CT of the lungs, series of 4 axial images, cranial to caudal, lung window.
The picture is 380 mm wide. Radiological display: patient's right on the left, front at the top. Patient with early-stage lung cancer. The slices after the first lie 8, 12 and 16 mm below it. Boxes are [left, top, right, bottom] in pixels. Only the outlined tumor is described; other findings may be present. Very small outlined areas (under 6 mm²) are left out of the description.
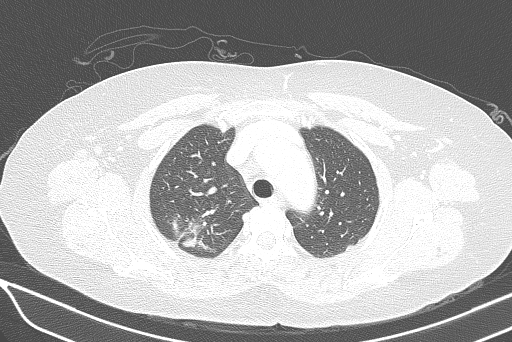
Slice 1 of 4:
The outlined tumor is cut in two separate parts on this slice. The tumor lies in the upper right lung, toward the back. Part 1 measures about 13 by 11 mm. Part 2 measures about 9 by 5 mm. This slice lies near the upper end of the tumor. Part 1. It lies within [187, 220, 201, 235]. Part 2. Location on the image: [185, 235, 196, 241].
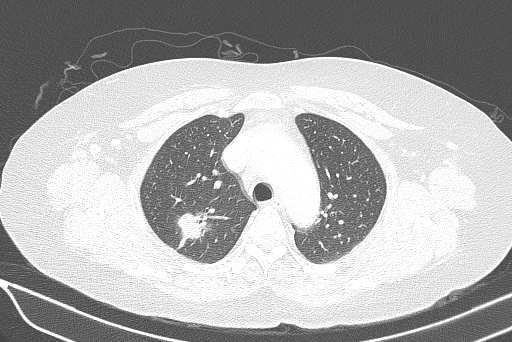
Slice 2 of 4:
Solid nodule in the upper right lung, surrounded by aerated lung, toward the back, about 25 by 20 mm in this plane.
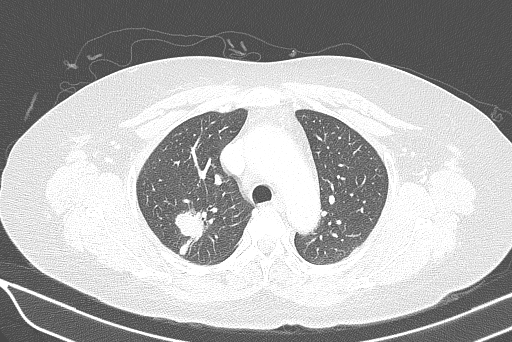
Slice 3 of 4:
The solid nodule measures about 27 by 20 mm here.
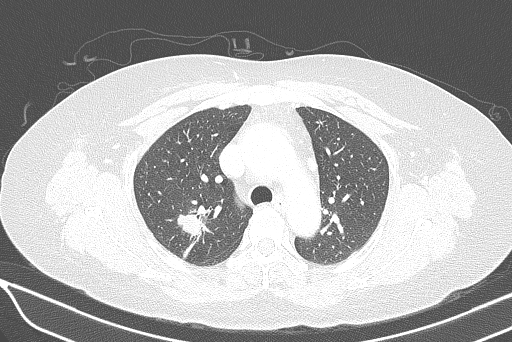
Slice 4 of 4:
The solid nodule measures about 2.4 x 1.7 cm here.
Summary: Solid nodule measuring 25 by 20 mm on its widest slice and 23 mm from top to bottom, volume about 5.8 mL. In keeping with the known early-stage lung cancer.